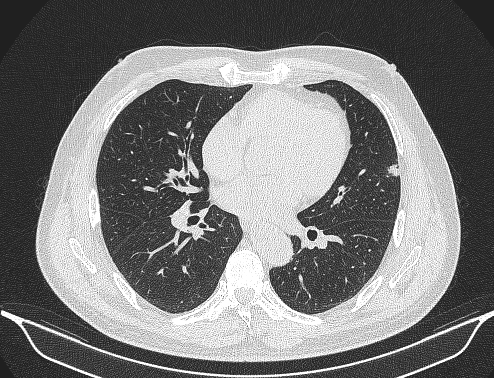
CT of the chest, series of 5 axial images, cranial to caudal, lung window (level -500, width 1400 HU).
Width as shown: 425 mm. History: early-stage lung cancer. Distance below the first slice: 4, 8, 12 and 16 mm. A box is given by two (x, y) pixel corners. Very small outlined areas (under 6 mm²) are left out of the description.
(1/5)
There is a nodule in the mid left lung, measuring about 16 by 12 mm on this slice. This slice lies near the upper end of the tumor.
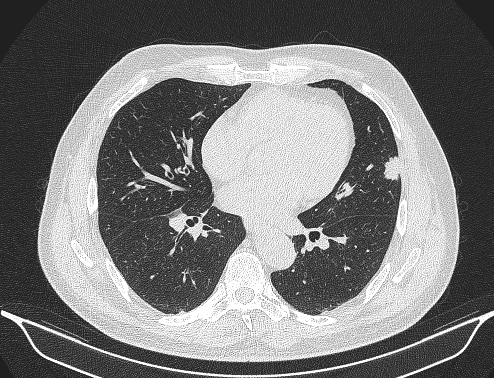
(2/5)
A solid nodule is seen within the left lung; it measures about 23 x 19 mm here.
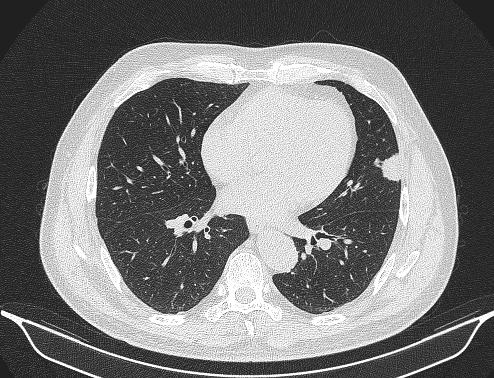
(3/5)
At this level it is about 2.8 x 2.4 cm.
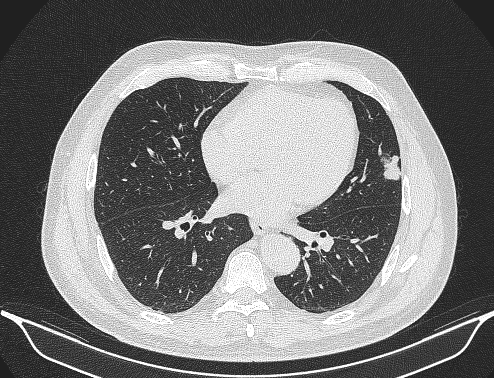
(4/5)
The solid nodule measures about 2.7 x 2.0 cm here.
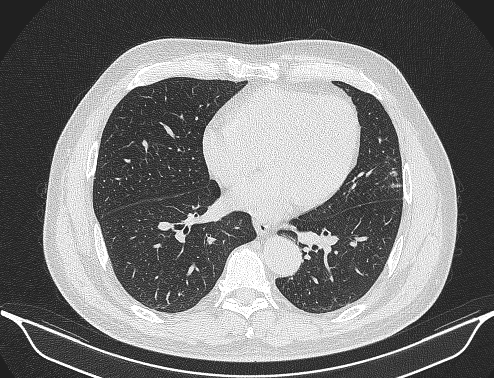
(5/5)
The outlined tumor is cut in two separate parts on this slice. The tumor lies in the left lung, surrounded by aerated lung. Part 1 measures about 13 by 9 mm. Part 2 measures about 9 by 6 mm. The tumor is larger on the slices above. Part 1. Its bounding box is (387, 165)-(398, 177). Part 2. Position: (386, 155)-(395, 162).
Conclusion: Solid nodule measuring 28 x 24 mm on its widest slice and 22 mm from top to bottom, volume about 4.8 mL. In keeping with the known early-stage lung cancer.